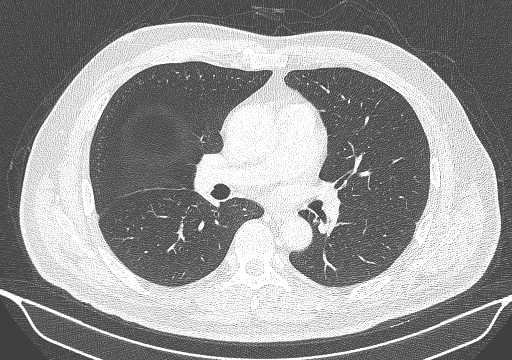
Chest CT, axial slice at the level of the middle lung zones, lung window settings.
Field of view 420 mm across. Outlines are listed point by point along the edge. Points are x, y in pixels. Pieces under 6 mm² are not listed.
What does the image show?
This slice shows a nodule in the mid left lung, surrounded by aerated lung, anteriorly, about 10 x 9 mm. Suspicious for primary lung cancer.
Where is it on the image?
Its outline runs through 355,123 361,124 363,130 361,133 359,133 357,131 356,132 353,131 352,128 355,127 354,126.